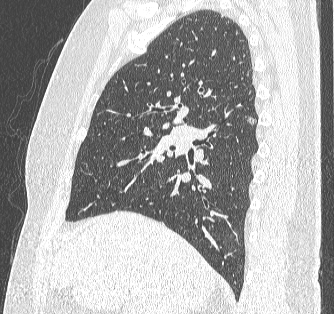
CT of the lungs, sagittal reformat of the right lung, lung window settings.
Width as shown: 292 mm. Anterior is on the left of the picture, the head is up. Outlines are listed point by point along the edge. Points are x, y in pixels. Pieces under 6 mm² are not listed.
{"findings": "Nodule within the mid right lung, posteriorly, about 12 x 10 mm in this plane.", "position": "251,115 257,119 257,121 252,126 248,125 245,121 245,119 250,117.", "impression": "Primary lung cancer should be considered."}